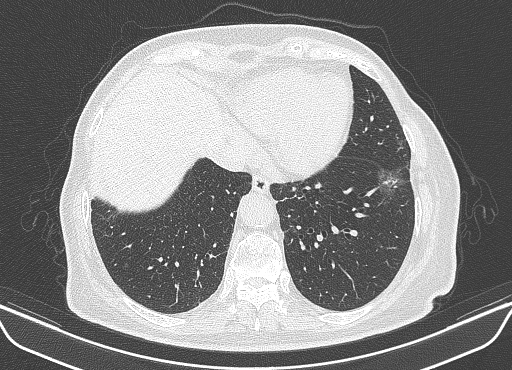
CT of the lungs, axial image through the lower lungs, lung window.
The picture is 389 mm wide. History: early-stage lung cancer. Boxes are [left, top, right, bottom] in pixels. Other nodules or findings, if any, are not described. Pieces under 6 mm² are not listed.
Description: This slice shows a nodule in the lower left lung, surrounded by aerated lung, about 27 x 22 mm. Location on the image: [378, 167, 405, 200].
Conclusion: This is the known early-stage lung cancer.